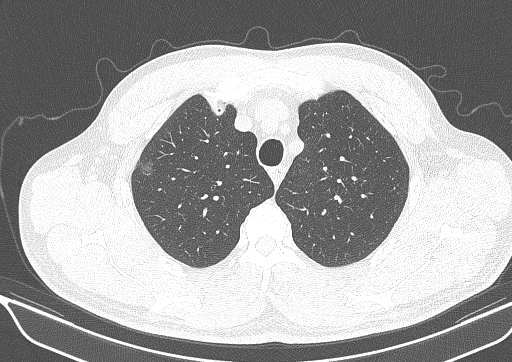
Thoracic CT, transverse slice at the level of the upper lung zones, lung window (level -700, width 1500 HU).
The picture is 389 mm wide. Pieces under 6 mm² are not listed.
Description: There is a ground-glass nodule in the upper right lung, surrounded by aerated lung, measuring about 16 by 13 mm on this slice.
Impression: Concerning for primary lung cancer.